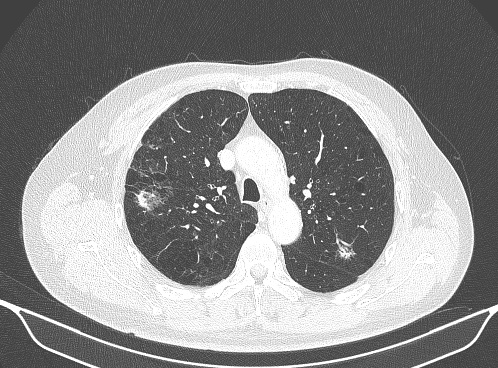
CT of the lungs, transverse slice at the level of the upper lung zones, lung window (level -650, width 1500 HU).
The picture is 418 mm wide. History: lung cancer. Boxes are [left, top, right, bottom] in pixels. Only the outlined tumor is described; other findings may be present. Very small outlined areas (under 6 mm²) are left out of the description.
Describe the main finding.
The outlined tumor is cut in two separate parts on this slice. The tumor lies in the upper right lung, surrounded by aerated lung. Part 1 measures about 42 x 37 mm. Part 2 measures about 4 by 4 mm. In keeping with the known lung cancer.
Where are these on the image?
Part 1. Location on the image: [132, 164, 176, 207]. Part 2. It lies within [149, 151, 153, 154].